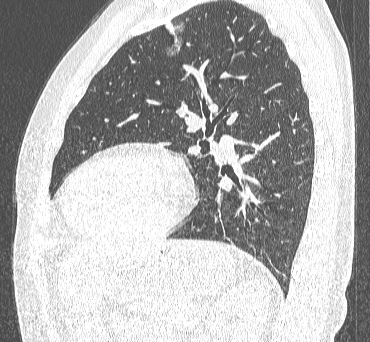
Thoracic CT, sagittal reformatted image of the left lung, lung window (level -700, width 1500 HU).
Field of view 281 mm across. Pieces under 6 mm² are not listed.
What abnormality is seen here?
A nodule is seen in the upper left lung, anteriorly; it measures about 29 by 21 mm here. Primary lung cancer should be considered.